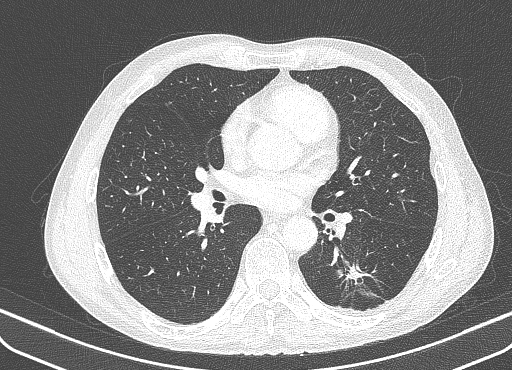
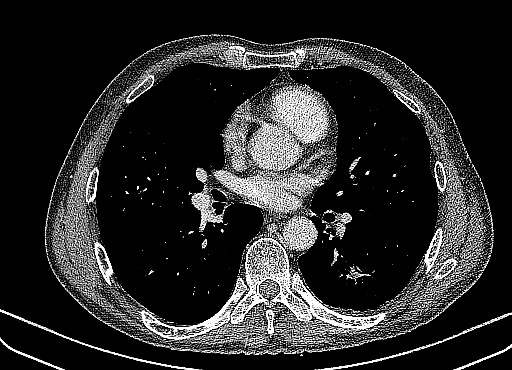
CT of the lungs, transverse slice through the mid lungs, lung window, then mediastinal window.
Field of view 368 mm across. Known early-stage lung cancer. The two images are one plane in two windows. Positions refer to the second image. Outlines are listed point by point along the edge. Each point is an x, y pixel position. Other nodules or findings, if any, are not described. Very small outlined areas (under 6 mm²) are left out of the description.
Two separate areas of tumor are outlined on this slice. The tumor lies in the mid left lung, surrounded by aerated lung, toward the back. Part 1 measures about 18 x 14 mm. Part 2 measures about 7 by 5 mm. Part 1. Outline: 350,264 356,264 361,270 365,270 367,274 365,276 361,276 357,281 354,279 346,281 344,279 346,275 344,270. Part 2. Outline: 335,269 342,269 342,272 335,274. In keeping with the known early-stage lung cancer.